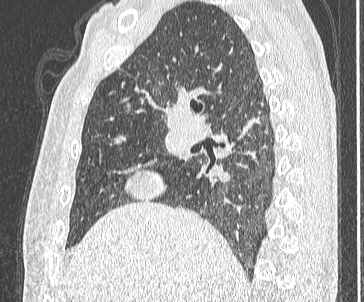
CT of the chest, sagittal reconstruction through the right lung, lung window settings.
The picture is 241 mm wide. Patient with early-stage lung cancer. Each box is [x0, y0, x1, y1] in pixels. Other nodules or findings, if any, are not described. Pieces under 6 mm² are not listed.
There is a lesion within the right lung, anteriorly, measuring about 5 by 5 mm on this plane. This plane passes near the tumor's edge. Its bounding box is [146, 97, 152, 102].